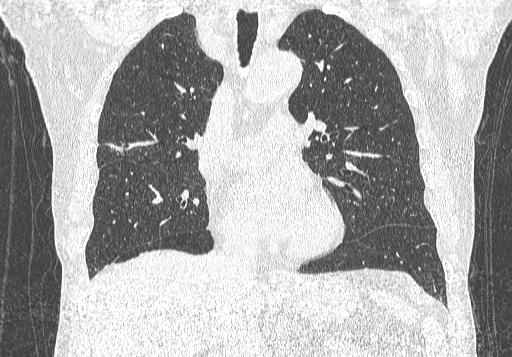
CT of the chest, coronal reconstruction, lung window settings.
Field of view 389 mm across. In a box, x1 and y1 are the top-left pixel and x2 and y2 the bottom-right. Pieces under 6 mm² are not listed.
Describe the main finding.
There is a lesion in the mid right lung, surrounded by aerated lung, measuring about 15 x 8 mm on this plane. This plane passes near the tumor's edge.
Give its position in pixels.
It lies within x1=111 y1=143 x2=128 y2=152.